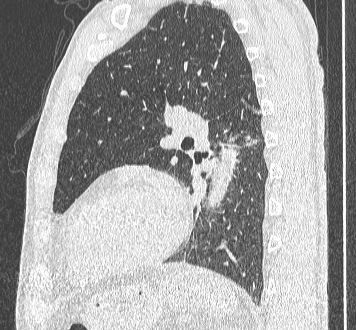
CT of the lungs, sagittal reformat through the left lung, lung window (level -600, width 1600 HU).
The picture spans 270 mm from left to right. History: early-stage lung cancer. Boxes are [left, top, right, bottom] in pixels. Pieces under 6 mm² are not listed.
A nodule is seen within the mid left lung, with aerated lung around it, toward the back; it measures about 12 by 10 mm here. This plane passes near the tumor's edge. Its bounding box is [245, 134, 256, 146].